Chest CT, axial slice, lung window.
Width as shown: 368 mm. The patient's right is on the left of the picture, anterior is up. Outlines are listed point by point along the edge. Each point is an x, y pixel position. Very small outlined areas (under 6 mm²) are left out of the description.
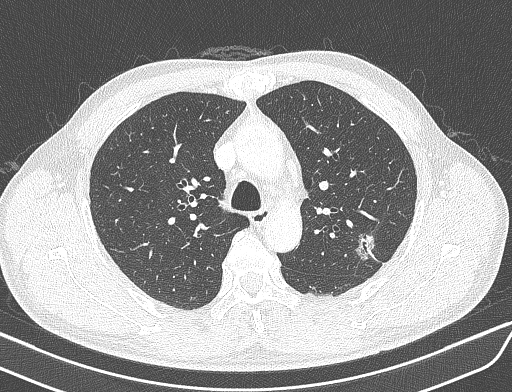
FINDINGS: A nodule is seen within the left lung, with aerated lung around it, toward the back; it measures about 2.0 x 1.3 cm here. Outline: (367, 233) (370, 233) (373, 237) (374, 248) (372, 256) (365, 260) (356, 252) (356, 249) (359, 246) (358, 242) (360, 239) (359, 238) (360, 235) (362, 234) (366, 235).
IMPRESSION: Suspicious for primary lung cancer.